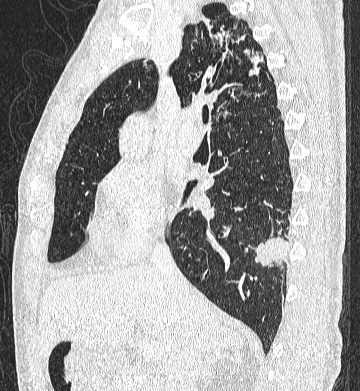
CT of the chest, sagittal reconstruction through the right lung, lung window.
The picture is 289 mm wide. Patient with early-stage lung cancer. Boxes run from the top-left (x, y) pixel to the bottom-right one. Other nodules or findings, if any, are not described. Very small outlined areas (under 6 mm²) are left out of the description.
This plane shows a solid mass in the lower right lung, posteriorly, about 32 x 26 mm. Location on the image: (253, 233) to (289, 266). This is the known early-stage lung cancer.